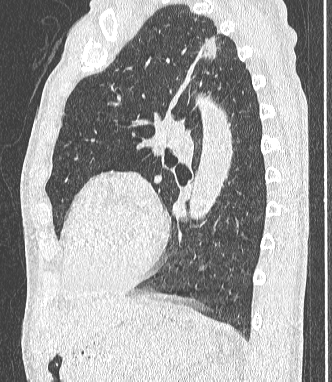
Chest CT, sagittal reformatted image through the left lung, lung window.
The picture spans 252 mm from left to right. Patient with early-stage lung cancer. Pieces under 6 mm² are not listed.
A solid nodule is seen in the upper left lung, surrounded by aerated lung, toward the back; it measures about 21 by 16 mm here. This is the known early-stage lung cancer.